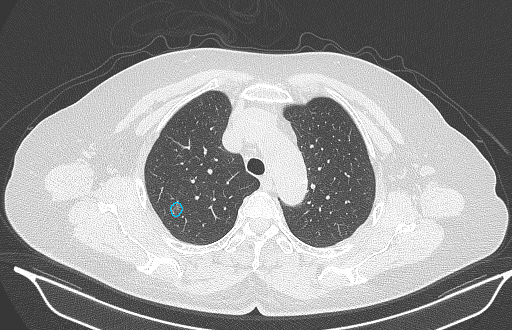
Chest CT, axial slice at the level of the upper lung zones, lung window (level -600, width 1500 HU).
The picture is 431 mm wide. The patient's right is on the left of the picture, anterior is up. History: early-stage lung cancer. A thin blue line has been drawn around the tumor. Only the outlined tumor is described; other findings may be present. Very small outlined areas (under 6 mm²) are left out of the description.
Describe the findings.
This slice shows a nodule in the upper right lung, surrounded by aerated lung, toward the back, about 11 x 9 mm. This is the known early-stage lung cancer.